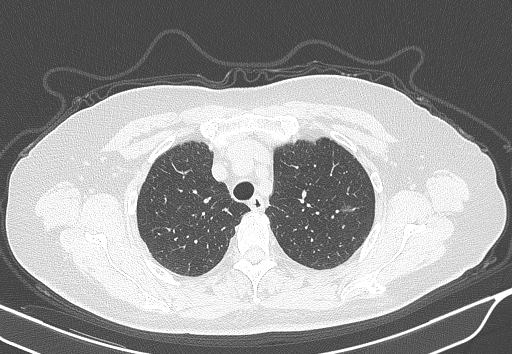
CT of the chest, axial slice at the level of the upper lung zones, lung window (level -650, width 1500 HU).
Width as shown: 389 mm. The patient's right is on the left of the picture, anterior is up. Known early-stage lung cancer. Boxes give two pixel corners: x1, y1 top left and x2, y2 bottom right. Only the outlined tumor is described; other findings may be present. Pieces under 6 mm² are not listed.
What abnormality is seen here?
There is a nodule in the upper left lung, surrounded by aerated lung, measuring about 14 by 10 mm on this slice. This is the known early-stage lung cancer.
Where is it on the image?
It lies within x1=340 y1=204 x2=356 y2=214.